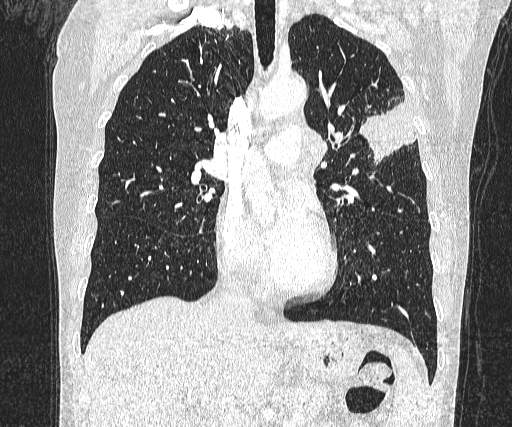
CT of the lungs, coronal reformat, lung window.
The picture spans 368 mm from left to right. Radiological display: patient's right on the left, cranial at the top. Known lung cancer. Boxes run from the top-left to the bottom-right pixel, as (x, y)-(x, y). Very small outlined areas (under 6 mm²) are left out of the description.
Description: There is a solid mass in the left lung, measuring about 42 by 37 mm on this plane. Location on the image: (360, 106)-(413, 156).
Impression: In keeping with the known lung cancer.